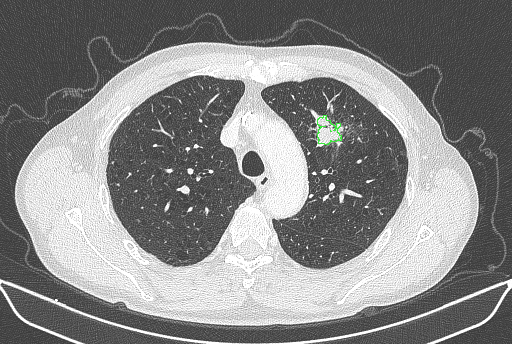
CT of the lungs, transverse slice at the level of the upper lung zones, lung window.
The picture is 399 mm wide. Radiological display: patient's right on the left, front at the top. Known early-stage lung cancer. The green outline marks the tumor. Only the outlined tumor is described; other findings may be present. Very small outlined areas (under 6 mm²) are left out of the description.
Findings: A solid nodule is seen within the upper left lung, anteriorly; it measures about 2.3 x 1.9 cm here.
IMPRESSION: In keeping with the known early-stage lung cancer.